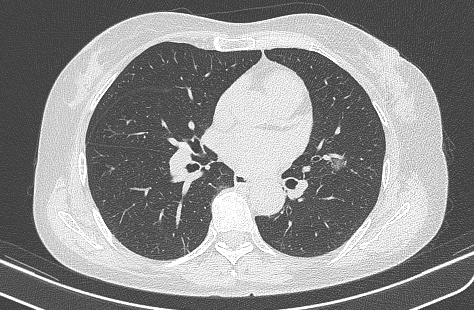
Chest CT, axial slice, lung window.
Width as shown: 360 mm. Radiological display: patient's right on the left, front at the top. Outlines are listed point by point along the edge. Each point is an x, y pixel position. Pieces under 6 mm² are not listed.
This slice shows a nodule in the left lung, surrounded by aerated lung, about 12 by 11 mm. Outline: 336,158 340,158 345,162 346,169 344,171 341,170 337,172 332,166 332,163. Concerning for primary lung cancer.